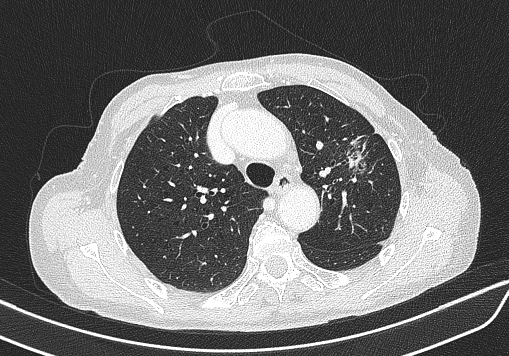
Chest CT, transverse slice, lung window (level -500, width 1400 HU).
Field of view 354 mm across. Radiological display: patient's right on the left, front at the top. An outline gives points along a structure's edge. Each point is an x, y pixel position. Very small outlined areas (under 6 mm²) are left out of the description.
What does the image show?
This slice shows a lesion in the left lung, surrounded by aerated lung, about 29 x 16 mm. This slice lies near the upper end of the tumor.
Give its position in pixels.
Its outline runs through 353,140 357,141 360,146 359,150 356,153 356,159 363,160 366,165 365,169 361,172 361,178 356,181 352,180 347,173 346,169 350,162 347,161 344,156 345,152 348,149 348,143.